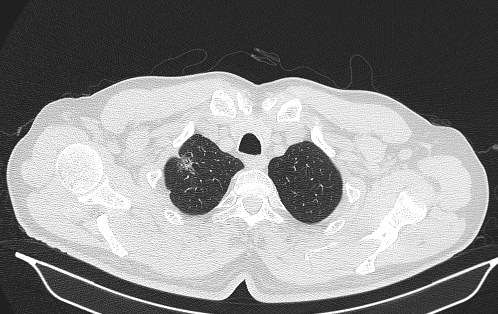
CT of the chest, axial slice, lung window settings.
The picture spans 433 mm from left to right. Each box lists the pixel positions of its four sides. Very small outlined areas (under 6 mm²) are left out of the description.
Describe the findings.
A nodule is seen in the upper right lung, surrounded by aerated lung; it measures about 22 by 18 mm here. Suspicious for primary lung cancer.
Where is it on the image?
Location on the image: left=176, top=154, right=196, bottom=174.